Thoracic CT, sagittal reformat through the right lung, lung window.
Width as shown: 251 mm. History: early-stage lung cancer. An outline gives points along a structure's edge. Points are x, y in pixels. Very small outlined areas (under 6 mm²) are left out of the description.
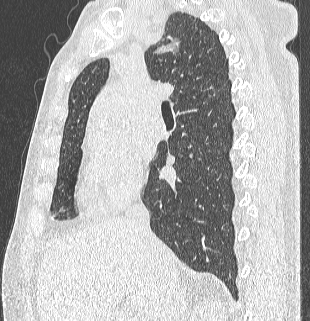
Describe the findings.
There is a nodule in the upper right lung, measuring about 27 by 15 mm on this plane. This is the known early-stage lung cancer.
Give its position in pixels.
Outline: (174, 33) (179, 33) (182, 37) (182, 40) (179, 42) (180, 44) (179, 50) (177, 52) (175, 52) (173, 55) (168, 55) (167, 53) (165, 56) (156, 56) (155, 55) (155, 48) (160, 47) (161, 44) (165, 43) (167, 41) (167, 39) (171, 37).